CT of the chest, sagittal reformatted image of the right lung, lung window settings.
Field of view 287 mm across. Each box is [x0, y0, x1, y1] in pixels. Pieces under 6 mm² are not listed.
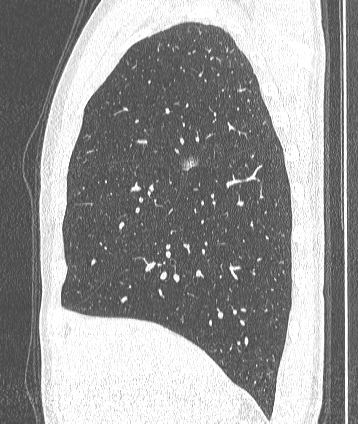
{"findings": "Lesion in the mid right lung, surrounded by aerated lung, about 1.8 x 1.2 cm in this plane.", "position": "[179, 156, 200, 170].", "impression": "Concerning for primary lung cancer."}